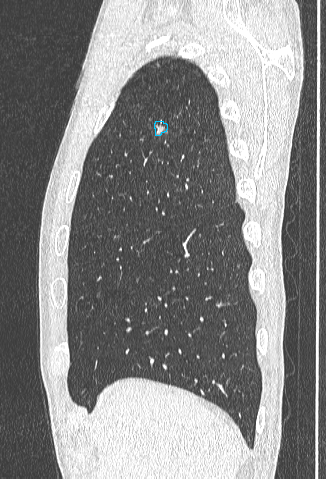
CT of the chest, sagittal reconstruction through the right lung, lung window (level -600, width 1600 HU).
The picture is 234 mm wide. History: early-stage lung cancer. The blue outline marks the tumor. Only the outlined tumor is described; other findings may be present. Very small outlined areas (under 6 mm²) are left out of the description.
{"findings": "Nodule in the upper right lung, surrounded by aerated lung, about 10 x 9 mm in this plane.", "impression": "In keeping with the known early-stage lung cancer."}